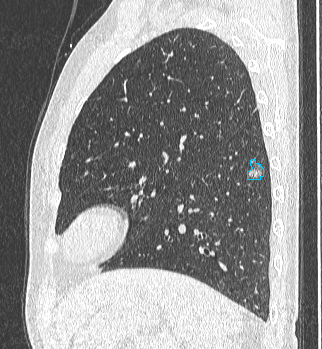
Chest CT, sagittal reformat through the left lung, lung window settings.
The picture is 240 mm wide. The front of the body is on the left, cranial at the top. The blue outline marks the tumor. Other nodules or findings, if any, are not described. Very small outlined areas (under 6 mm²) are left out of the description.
There is a nodule in the mid left lung, surrounded by aerated lung, toward the back, measuring about 15 x 13 mm on this plane. Concerning for primary lung cancer.